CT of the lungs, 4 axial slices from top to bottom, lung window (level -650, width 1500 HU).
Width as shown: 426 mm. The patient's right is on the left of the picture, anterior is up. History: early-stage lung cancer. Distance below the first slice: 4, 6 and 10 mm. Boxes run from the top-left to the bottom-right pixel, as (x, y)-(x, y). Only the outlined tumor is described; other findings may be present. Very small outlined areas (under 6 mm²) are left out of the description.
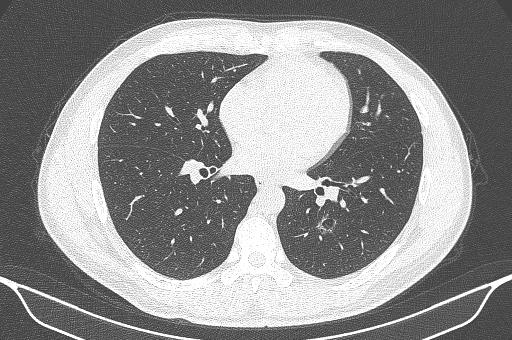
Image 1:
Nodule in the mid left lung, surrounded by aerated lung, toward the back, about 2.1 x 1.7 cm in this plane. Location on the image: (315, 215)-(336, 233).
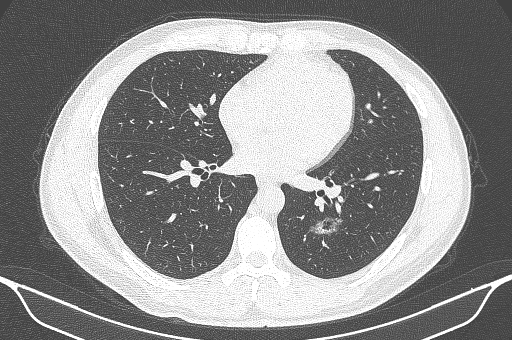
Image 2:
The nodule measures about 2.9 x 1.8 cm here. Its bounding box is (310, 216)-(341, 235).
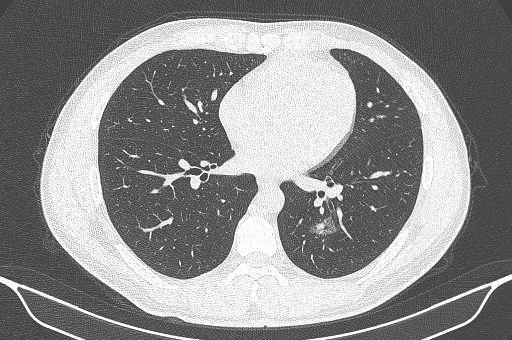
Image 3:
It measures about 25 by 15 mm on this slice. Position: (310, 217)-(338, 235).
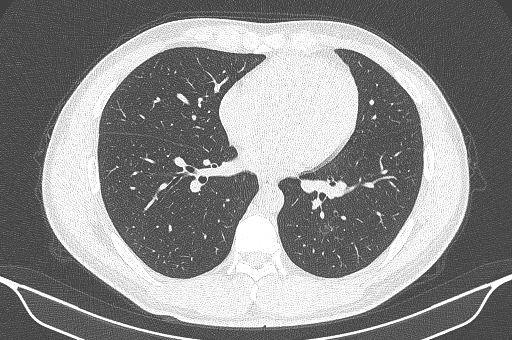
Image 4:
There is a nodule in the left lung, surrounded by aerated lung, posteriorly, measuring about 12 x 8 mm on this slice. The tumor is larger on the slices above. Location on the image: (320, 222)-(332, 234).
Conclusion: Nodule measuring 2.9 x 1.8 cm on its widest slice and 14 mm from top to bottom, volume about 2.6 mL. In keeping with the known early-stage lung cancer.